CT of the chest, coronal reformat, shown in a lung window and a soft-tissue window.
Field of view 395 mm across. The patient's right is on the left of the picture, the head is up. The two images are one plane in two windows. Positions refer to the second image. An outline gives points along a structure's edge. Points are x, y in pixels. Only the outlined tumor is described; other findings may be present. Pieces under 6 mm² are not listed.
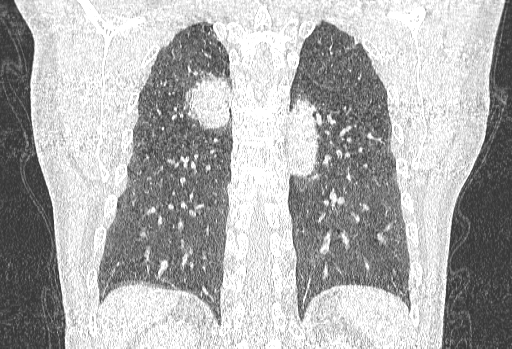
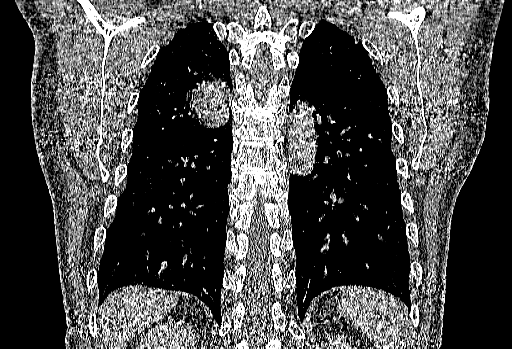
Findings: Solid mass in the right lung, about 4.6 x 3.8 cm in this plane. It has a median density of about 40 HU. Its edge follows 209,73 216,74 223,82 232,84 232,92 228,96 227,101 228,117 220,130 213,130 211,127 208,130 206,126 199,126 201,117 198,113 191,112 189,105 194,79.
Summary: Concerning for primary lung cancer.